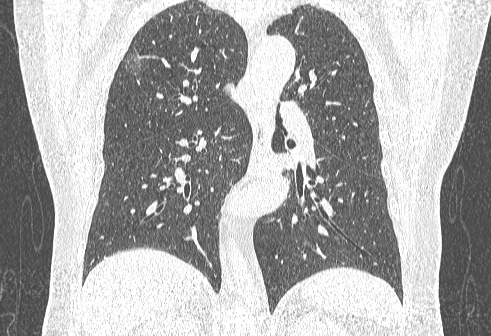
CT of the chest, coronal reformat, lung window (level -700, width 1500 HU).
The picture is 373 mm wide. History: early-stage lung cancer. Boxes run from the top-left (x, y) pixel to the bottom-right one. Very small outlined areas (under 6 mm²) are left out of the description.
A ground-glass nodule is seen within the upper right lung; it measures about 22 by 21 mm here. It lies within (122, 50) to (150, 75). In keeping with the known early-stage lung cancer.